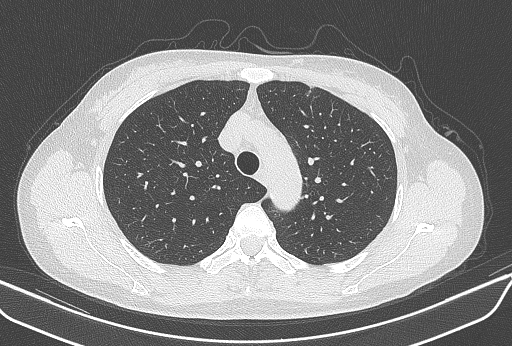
Thoracic CT, 4 axial slices from top to bottom, lung window settings.
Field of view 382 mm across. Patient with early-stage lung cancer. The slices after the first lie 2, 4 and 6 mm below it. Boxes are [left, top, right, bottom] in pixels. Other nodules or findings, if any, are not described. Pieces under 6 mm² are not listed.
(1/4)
A nodule is seen in the upper left lung, anteriorly; it measures about 7 by 5 mm here. Position: [306, 89, 314, 96].
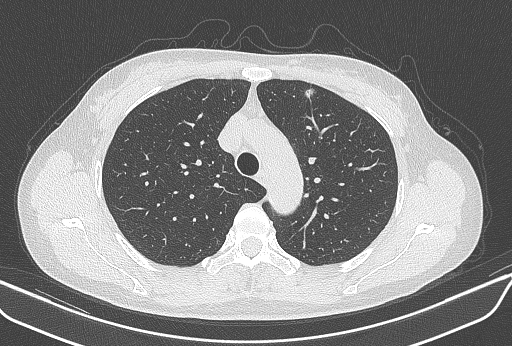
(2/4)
A nodule is seen within the upper left lung, with aerated lung around it, anteriorly; it measures about 10 x 8 mm here. Position: [305, 88, 315, 100].
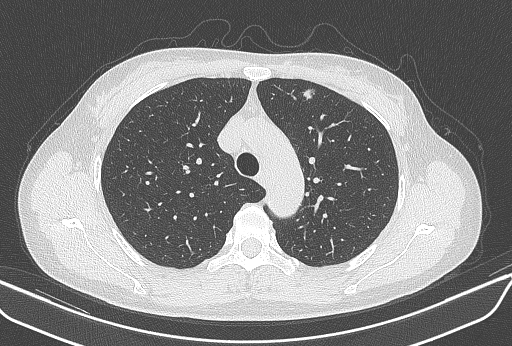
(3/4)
It measures about 11 x 9 mm on this slice. Location on the image: [304, 88, 315, 101].
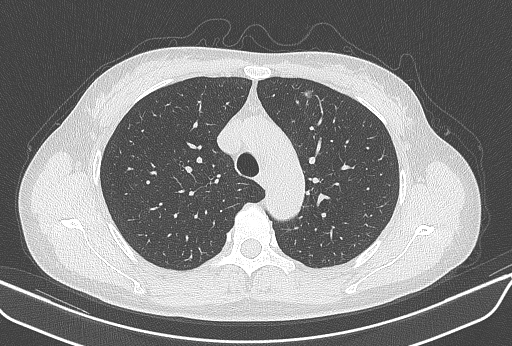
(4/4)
The nodule measures about 9 by 8 mm here. Its bounding box is [304, 89, 314, 100].
IMPRESSION: Nodule measuring 11 by 9 mm on its widest slice and 11 mm from top to bottom, volume about 0.4 mL. This is the known early-stage lung cancer.